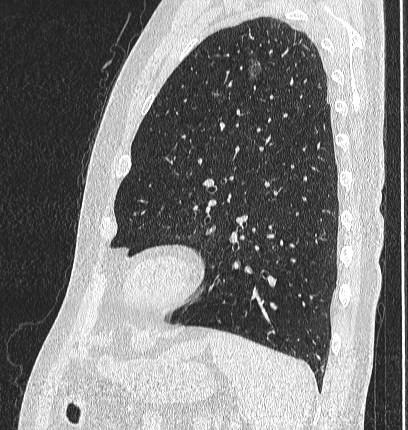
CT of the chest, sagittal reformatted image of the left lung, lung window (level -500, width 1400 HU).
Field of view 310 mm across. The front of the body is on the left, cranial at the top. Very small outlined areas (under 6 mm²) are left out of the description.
There is a nodule in the upper left lung, surrounded by aerated lung, measuring about 1.7 x 1.0 cm on this plane. Suspicious for primary lung cancer.